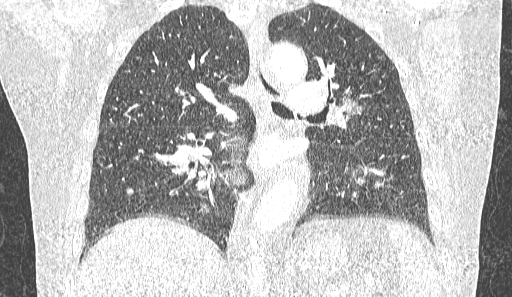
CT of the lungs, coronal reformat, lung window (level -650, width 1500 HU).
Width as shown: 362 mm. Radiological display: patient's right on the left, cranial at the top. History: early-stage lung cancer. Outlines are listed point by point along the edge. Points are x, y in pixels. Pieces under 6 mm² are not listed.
- Findings: Solid nodule within the mid left lung, about 18 by 15 mm in this plane.
- Position: Its edge follows (345, 99) (350, 100) (355, 99) (356, 104) (361, 107) (362, 115) (361, 116) (353, 115) (352, 118) (349, 119) (348, 115) (342, 109) (339, 109) (339, 106) (343, 105).
- Impression: In keeping with the known early-stage lung cancer.